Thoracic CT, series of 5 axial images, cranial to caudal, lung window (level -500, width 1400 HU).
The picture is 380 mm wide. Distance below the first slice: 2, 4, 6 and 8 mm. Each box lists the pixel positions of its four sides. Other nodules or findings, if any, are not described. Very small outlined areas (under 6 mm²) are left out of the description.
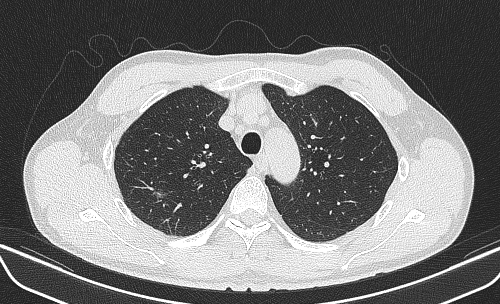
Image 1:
Nodule within the upper right lung, with aerated lung around it, about 12 x 9 mm in this plane. Position: left=155, top=189, right=168, bottom=197.
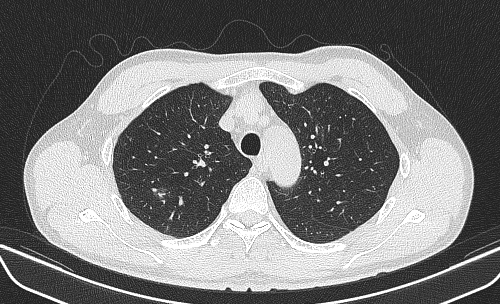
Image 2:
At this level it is about 12 by 10 mm. Its bounding box is left=155, top=187, right=168, bottom=198.
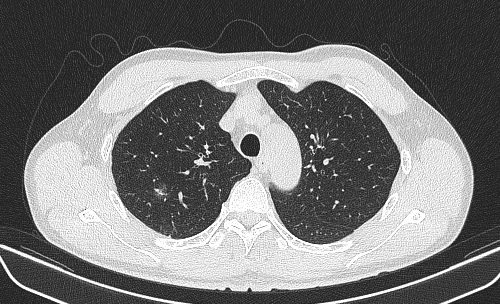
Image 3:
At this level it is about 12 x 11 mm. It lies within left=156, top=184, right=168, bottom=197.
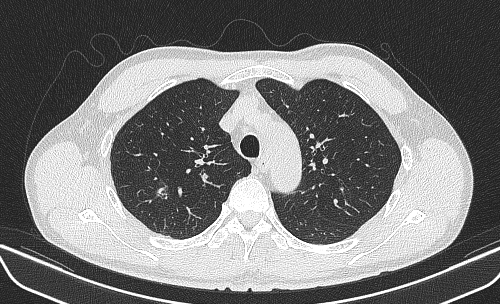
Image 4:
It measures about 13 by 10 mm on this slice. Its bounding box is left=155, top=183, right=169, bottom=197.
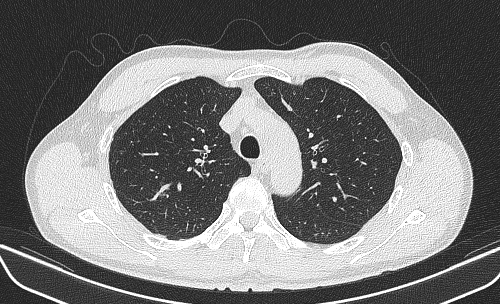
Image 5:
The nodule measures about 11 by 10 mm here. Position: left=157, top=184, right=169, bottom=197.
Impression: Nodule measuring 13 by 10 mm on its widest slice and 13 mm from top to bottom, volume about 0.83 mL. Suspicious for primary lung cancer.